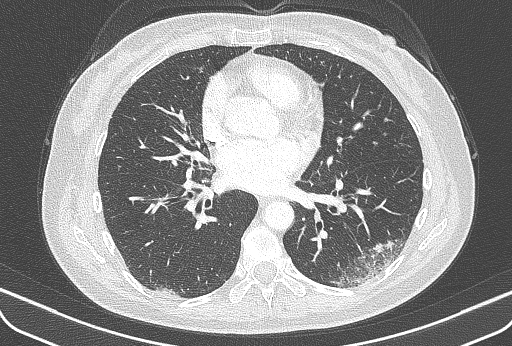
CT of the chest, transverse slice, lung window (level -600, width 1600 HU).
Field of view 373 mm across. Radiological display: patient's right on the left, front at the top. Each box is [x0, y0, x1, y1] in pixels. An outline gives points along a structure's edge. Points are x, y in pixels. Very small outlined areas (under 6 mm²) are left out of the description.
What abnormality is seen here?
The outlined tumor is cut in two separate parts on this slice. The tumor lies within the lower left lung, with aerated lung around it, toward the back. Part 1 measures about 20 x 10 mm. Part 2 measures about 5 by 5 mm. This slice lies near the upper end of the tumor.
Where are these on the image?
Part 1. Its edge follows 389,239 392,241 390,245 391,246 396,244 395,248 386,252 382,252 379,255 371,254 370,252 371,246 373,246 372,247 373,252 378,254 382,250 381,246 389,245 387,243. Part 2. Its bounding box is [374, 246, 380, 251].